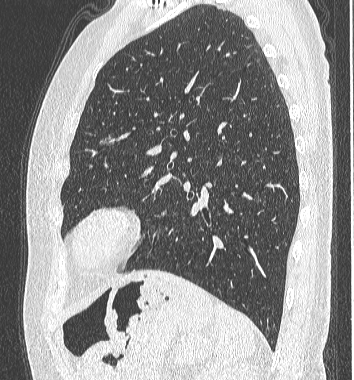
CT of the lungs, sagittal reformatted image through the left lung, lung window (level -600, width 1500 HU).
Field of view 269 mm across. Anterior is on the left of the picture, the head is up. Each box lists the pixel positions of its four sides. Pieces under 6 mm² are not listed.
Description: There is a nodule in the mid left lung, surrounded by aerated lung, toward the front, measuring about 11 x 9 mm on this plane. It lies within left=101, top=136, right=114, bottom=146.
Conclusion: Primary lung cancer should be considered.